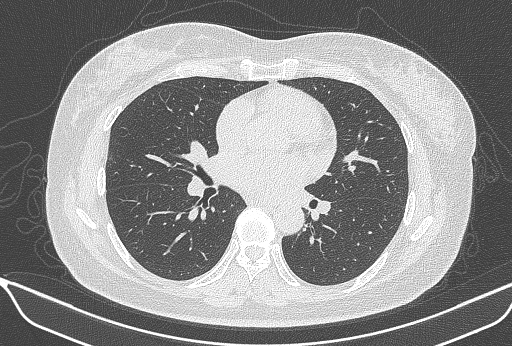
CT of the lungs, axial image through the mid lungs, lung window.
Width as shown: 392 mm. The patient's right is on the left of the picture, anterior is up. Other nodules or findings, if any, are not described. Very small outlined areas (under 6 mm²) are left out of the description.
Description: There is a nodule in the mid right lung, measuring about 16 x 11 mm on this slice.
Summary: Suspicious for primary lung cancer.